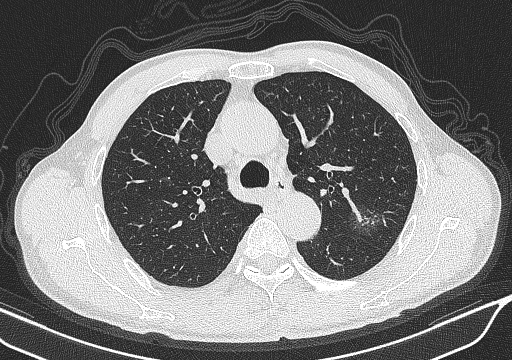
Thoracic CT, transverse slice, lung window settings.
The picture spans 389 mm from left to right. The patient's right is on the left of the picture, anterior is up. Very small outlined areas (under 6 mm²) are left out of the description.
- Findings: There is a lesion in the left lung, surrounded by aerated lung, measuring about 30 by 19 mm on this slice.
- Impression: Concerning for primary lung cancer.